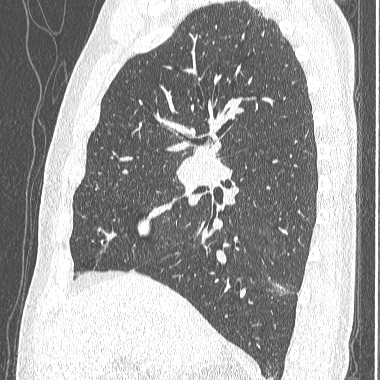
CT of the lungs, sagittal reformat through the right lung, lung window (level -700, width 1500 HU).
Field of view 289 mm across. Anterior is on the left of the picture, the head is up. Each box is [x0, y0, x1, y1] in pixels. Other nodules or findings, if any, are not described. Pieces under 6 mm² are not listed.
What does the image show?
This plane shows a nodule in the lower right lung, surrounded by aerated lung, toward the back, about 7 x 5 mm. Only the margin of the tumor lies in this plane.
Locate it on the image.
Location on the image: [276, 283, 281, 291].